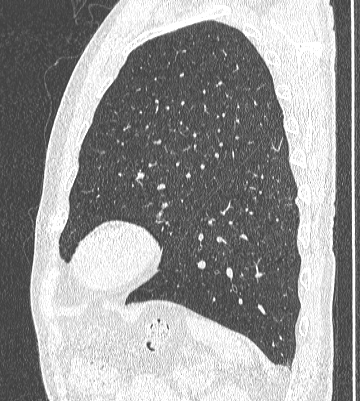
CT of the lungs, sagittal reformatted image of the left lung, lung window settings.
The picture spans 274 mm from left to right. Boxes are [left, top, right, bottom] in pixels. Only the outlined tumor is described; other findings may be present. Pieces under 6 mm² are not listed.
Findings: This plane shows a nodule in the mid left lung, surrounded by aerated lung, posteriorly, about 6 by 5 mm. This plane passes near the tumor's edge. Position: [287, 200, 292, 207].